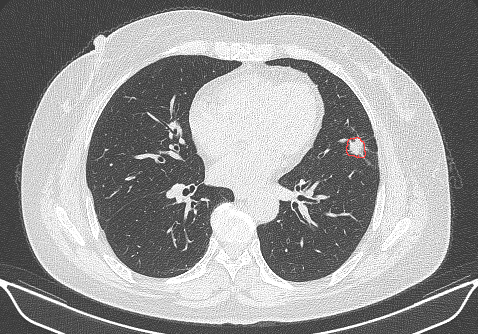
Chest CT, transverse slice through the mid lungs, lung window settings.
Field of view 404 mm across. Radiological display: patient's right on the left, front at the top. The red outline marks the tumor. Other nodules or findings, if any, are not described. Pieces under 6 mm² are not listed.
Findings: This slice shows a solid nodule within the mid left lung, with aerated lung around it, about 19 x 16 mm.
IMPRESSION: Primary lung cancer should be considered.